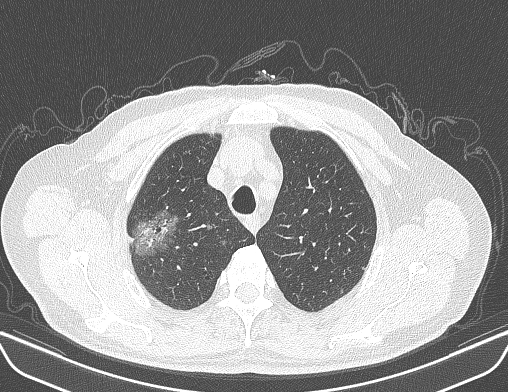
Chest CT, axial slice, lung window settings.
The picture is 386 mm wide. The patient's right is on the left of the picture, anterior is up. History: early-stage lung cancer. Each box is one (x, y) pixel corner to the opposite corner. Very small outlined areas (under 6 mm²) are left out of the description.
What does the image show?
Mass within the upper right lung, about 4.6 x 3.2 cm in this plane. This is the known early-stage lung cancer.
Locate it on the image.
Position: (129, 211) to (180, 259).